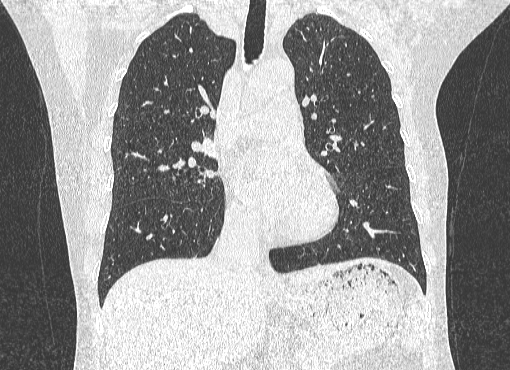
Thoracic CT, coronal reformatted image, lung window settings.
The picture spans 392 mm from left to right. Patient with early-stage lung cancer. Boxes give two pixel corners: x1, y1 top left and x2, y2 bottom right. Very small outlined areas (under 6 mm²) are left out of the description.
On this image: This plane shows a nodule within the upper left lung, with aerated lung around it, about 12 x 8 mm. Only the margin of the tumor lies in this plane. Position: x1=322 y1=34 x2=331 y2=48.